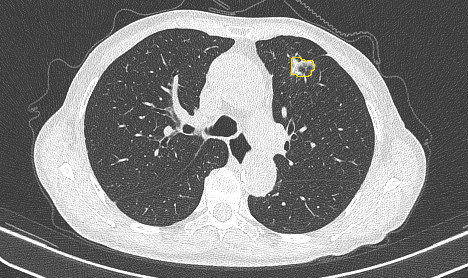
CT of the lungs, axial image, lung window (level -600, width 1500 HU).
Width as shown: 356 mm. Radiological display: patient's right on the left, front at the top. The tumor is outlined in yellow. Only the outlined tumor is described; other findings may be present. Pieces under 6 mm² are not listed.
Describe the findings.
A nodule is seen in the left lung, surrounded by aerated lung, toward the front; it measures about 18 by 14 mm here. Concerning for primary lung cancer.